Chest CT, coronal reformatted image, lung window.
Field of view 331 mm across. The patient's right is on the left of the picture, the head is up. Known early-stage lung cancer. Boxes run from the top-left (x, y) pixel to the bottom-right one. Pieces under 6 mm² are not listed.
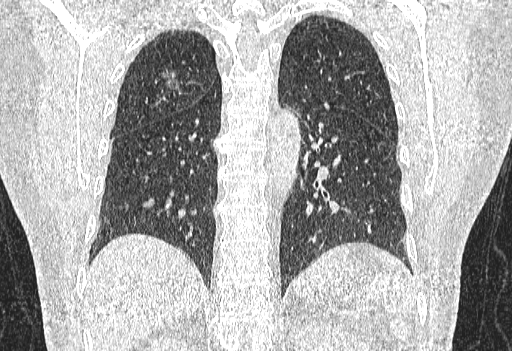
On this image: Nodule within the upper right lung, with aerated lung around it, about 16 by 9 mm in this plane. It lies within (163, 70) to (179, 89).
Summary: This is the known early-stage lung cancer.